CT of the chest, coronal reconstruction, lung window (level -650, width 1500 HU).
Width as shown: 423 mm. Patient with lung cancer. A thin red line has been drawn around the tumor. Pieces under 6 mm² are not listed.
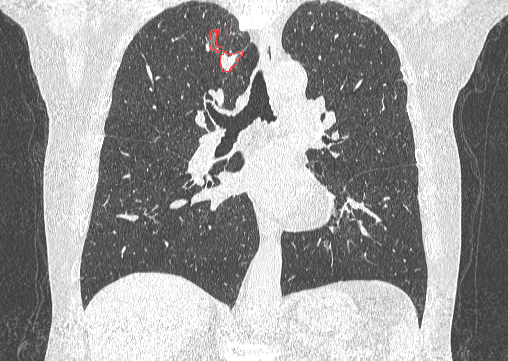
- Findings: The outlined tumor is cut in two separate parts on this plane. The tumor lies in the upper right lung. Part 1 measures about 22 x 14 mm. Part 2 measures about 19 by 10 mm. This plane passes near the tumor's edge.